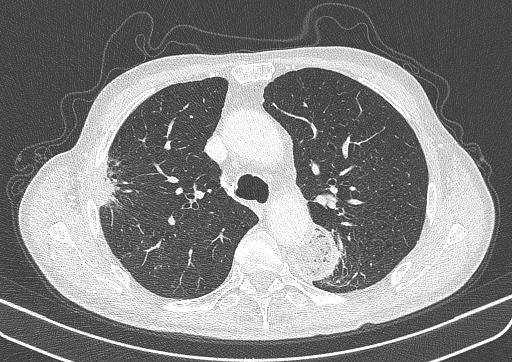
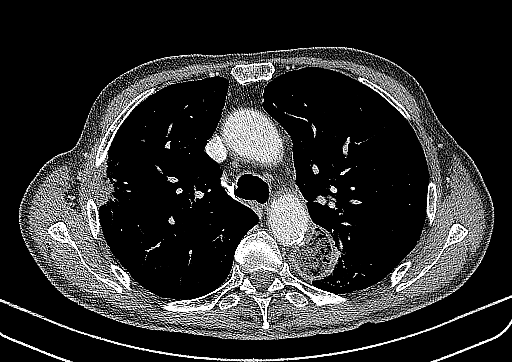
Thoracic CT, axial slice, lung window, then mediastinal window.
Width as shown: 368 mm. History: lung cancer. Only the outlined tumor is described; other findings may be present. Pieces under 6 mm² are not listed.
There is a lesion in the right lung, measuring about 23 by 16 mm on this slice. In keeping with the known lung cancer.